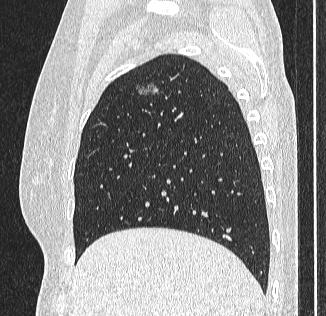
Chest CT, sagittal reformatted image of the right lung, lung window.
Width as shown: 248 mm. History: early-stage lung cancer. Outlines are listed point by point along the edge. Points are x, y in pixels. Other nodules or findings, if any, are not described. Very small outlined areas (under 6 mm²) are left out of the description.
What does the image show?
There is a nodule within the right lung, with aerated lung around it, measuring about 16 x 11 mm on this plane. In keeping with the known early-stage lung cancer.
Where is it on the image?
Outline: 148,82 155,82 157,84 159,90 158,94 156,95 143,94 142,92 140,94 139,92 140,87 141,86 145,87.